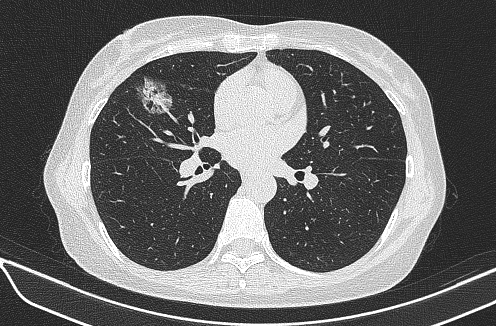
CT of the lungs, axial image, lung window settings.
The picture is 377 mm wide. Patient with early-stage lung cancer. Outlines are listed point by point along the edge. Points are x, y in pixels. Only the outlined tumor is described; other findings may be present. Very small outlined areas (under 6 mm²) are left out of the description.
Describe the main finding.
Mass within the mid right lung, with aerated lung around it, anteriorly, about 3.6 x 2.5 cm in this plane. In keeping with the known early-stage lung cancer.
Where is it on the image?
Its edge follows (143, 75) (148, 76) (150, 80) (152, 82) (155, 81) (156, 84) (159, 81) (161, 86) (168, 87) (168, 93) (173, 99) (170, 105) (171, 109) (166, 115) (161, 113) (157, 115) (153, 112) (148, 112) (136, 95) (135, 89) (141, 84) (140, 81).